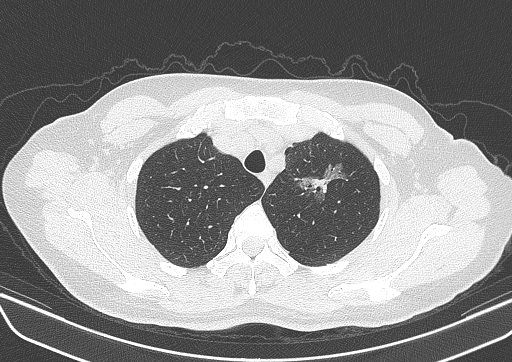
Thoracic CT, axial image at the level of the upper lung zones, lung window settings.
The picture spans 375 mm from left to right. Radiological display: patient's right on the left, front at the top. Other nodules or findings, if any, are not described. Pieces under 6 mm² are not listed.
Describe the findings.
A mass is seen within the upper left lung; it measures about 3.9 x 2.4 cm here. Primary lung cancer should be considered.